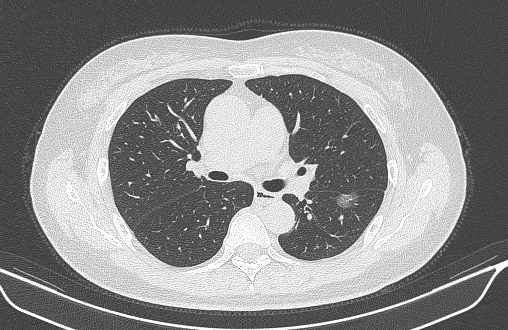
CT of the chest, transverse slice, lung window (level -600, width 1600 HU).
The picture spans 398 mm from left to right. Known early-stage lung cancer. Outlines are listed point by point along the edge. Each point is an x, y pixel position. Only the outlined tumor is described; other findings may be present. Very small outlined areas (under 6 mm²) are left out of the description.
On this image: Nodule in the mid left lung, surrounded by aerated lung, about 1.9 x 1.4 cm in this plane. Its outline runs through 352,192 358,195 359,197 358,204 351,209 345,209 339,207 337,200 340,195.
Conclusion: This is the known early-stage lung cancer.